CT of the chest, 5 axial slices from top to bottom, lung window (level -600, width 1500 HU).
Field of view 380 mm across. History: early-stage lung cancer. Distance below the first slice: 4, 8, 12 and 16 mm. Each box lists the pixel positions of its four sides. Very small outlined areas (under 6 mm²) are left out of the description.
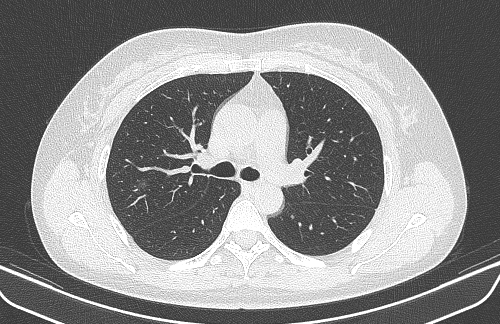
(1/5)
This slice shows a nodule in the right lung, surrounded by aerated lung, about 1.4 x 1.2 cm. The tumor is larger on the slices below. Position: left=132, top=178, right=147, bottom=193.
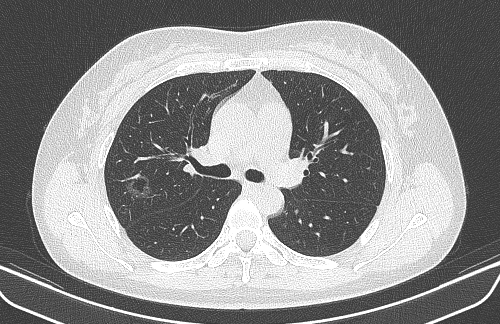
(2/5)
The nodule measures about 22 by 18 mm here.
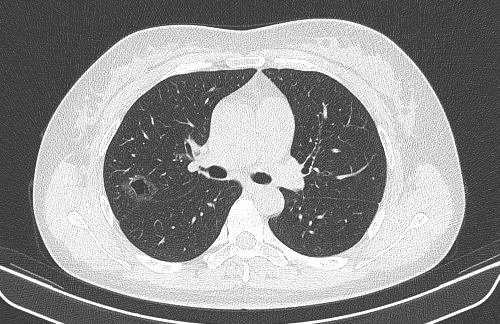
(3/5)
There is a nodule in the mid right lung, surrounded by aerated lung, measuring about 26 by 18 mm on this slice.
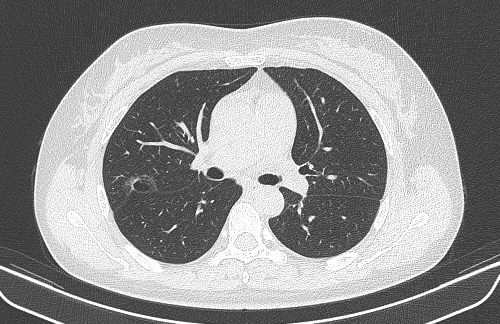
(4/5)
The nodule measures about 2.6 x 1.0 cm here.
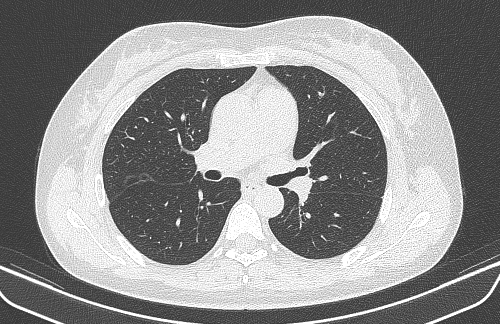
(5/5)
It measures about 7 by 6 mm on this slice. This slice lies near the lower end of the tumor. Location on the image: left=144, top=175, right=151, bottom=182.
Impression: The nodule measures 2.6 x 1.8 cm at its widest and spans 22 mm craniocaudally. This is the known early-stage lung cancer.